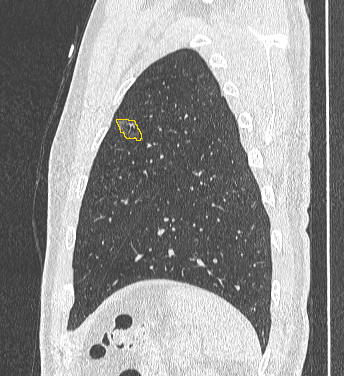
Chest CT, sagittal reformatted image of the left lung, lung window (level -600, width 1600 HU).
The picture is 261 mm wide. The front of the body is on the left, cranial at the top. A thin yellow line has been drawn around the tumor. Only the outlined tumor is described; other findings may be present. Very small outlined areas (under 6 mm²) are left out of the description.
FINDINGS: There is a nodule within the mid left lung, with aerated lung around it, anteriorly, measuring about 23 x 13 mm on this plane.
Impression: Suspicious for primary lung cancer.